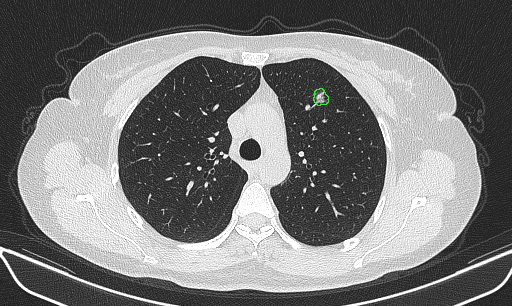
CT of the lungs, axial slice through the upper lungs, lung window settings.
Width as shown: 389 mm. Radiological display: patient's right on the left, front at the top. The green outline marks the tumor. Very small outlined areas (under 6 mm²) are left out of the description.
On this image: There is a nodule within the upper left lung, with aerated lung around it, toward the front, measuring about 1.2 x 1.1 cm on this slice.
Summary: Concerning for primary lung cancer.